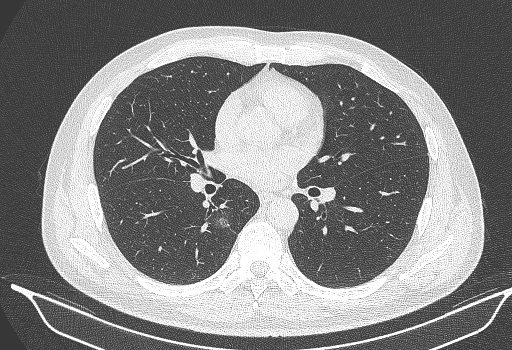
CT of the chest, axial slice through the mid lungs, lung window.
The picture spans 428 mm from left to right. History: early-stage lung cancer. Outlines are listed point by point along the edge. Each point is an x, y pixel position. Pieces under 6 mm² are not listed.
{"findings": "A nodule is seen in the mid right lung, toward the back; it measures about 11 x 8 mm here. This slice lies near the lower end of the tumor.", "position": "221,217 228,221 229,223 228,226 226,227 221,226 218,222 219,218."}